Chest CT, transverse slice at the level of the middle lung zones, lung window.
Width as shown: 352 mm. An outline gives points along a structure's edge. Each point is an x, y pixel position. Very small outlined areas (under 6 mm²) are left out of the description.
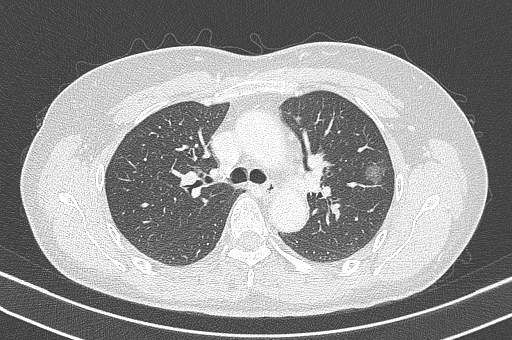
On this image: A nodule is seen in the mid left lung, surrounded by aerated lung; it measures about 1.8 x 1.6 cm here. Its edge follows (373, 163) (380, 165) (381, 167) (386, 167) (386, 170) (383, 171) (385, 172) (385, 177) (381, 178) (384, 179) (381, 182) (381, 186) (378, 186) (376, 184) (374, 187) (365, 174) (367, 169) (366, 166) (368, 164) (371, 165).
Conclusion: Concerning for primary lung cancer.